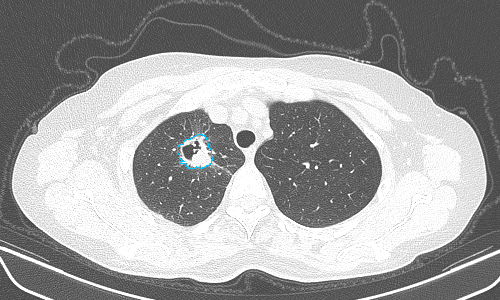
Chest CT, axial slice, lung window settings.
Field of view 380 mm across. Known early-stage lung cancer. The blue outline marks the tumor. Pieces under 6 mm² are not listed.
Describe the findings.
Lesion within the upper right lung, with aerated lung around it, about 2.8 x 2.7 cm in this plane. This is the known early-stage lung cancer.